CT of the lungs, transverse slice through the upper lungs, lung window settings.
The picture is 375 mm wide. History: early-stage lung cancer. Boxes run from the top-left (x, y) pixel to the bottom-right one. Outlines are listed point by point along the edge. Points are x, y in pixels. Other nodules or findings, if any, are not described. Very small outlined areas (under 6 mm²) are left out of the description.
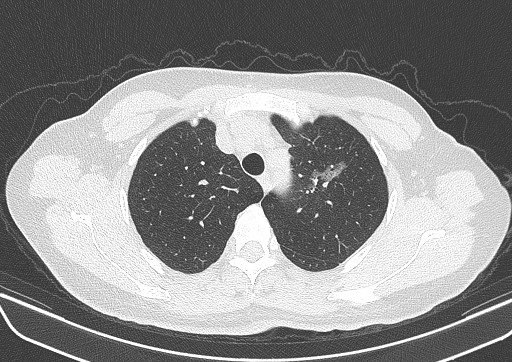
Findings: Two separate areas of tumor are outlined on this slice. The tumor lies within the upper left lung, with aerated lung around it. Part 1 measures about 3.0 x 1.5 cm. Part 2 measures about 6 x 6 mm. Part 1. Its edge follows 338,163 344,165 346,169 339,174 336,180 329,186 327,187 325,186 321,188 319,185 323,181 317,177 312,181 308,179 315,172 323,175 325,173 324,171 328,167 335,166. Part 2. It lies within (309, 184) to (316, 190).
IMPRESSION: This is the known early-stage lung cancer.